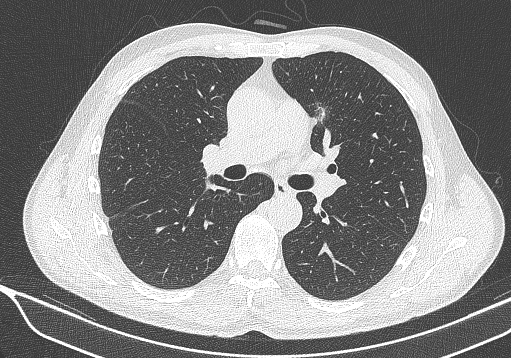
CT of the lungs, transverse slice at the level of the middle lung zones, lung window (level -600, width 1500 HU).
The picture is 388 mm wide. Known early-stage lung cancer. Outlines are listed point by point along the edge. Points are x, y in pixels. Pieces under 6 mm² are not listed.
FINDINGS: A nodule is seen within the mid left lung, with aerated lung around it, anteriorly; it measures about 1.8 x 1.2 cm here. Its outline runs through (318, 103) (322, 104) (324, 107) (326, 106) (329, 110) (328, 112) (329, 114) (326, 117) (327, 120) (322, 125) (320, 125) (316, 121) (316, 116) (318, 114) (316, 112) (318, 109) (316, 105).
Impression: In keeping with the known early-stage lung cancer.